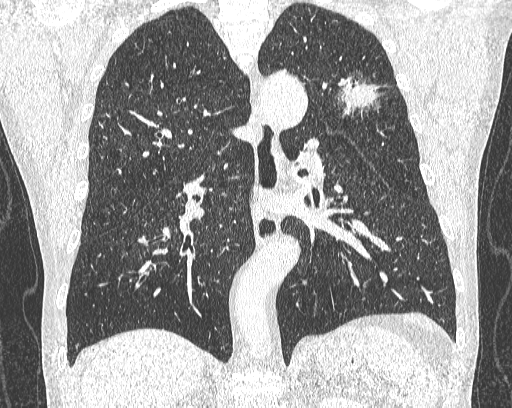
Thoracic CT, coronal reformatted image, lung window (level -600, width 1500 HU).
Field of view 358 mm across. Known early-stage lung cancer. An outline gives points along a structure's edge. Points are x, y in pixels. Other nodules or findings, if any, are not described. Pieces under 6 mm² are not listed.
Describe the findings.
A solid mass is seen within the upper left lung, with aerated lung around it; it measures about 40 by 36 mm here. This is the known early-stage lung cancer.
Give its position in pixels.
Outline: 350,66 364,67 363,76 368,79 372,77 376,85 382,89 377,111 371,112 368,116 356,115 353,118 349,116 341,118 338,115 339,104 334,101 334,86 337,83 337,76 347,72.